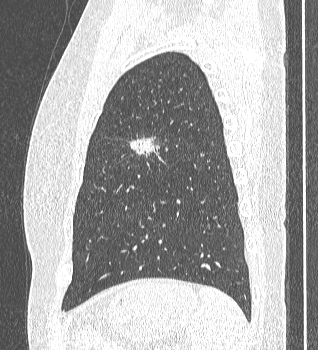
Chest CT, sagittal reconstruction through the left lung, lung window settings.
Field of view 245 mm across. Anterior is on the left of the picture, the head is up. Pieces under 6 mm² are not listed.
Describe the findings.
This plane shows a solid lesion in the mid left lung, surrounded by aerated lung, about 2.5 x 1.9 cm. Suspicious for primary lung cancer.